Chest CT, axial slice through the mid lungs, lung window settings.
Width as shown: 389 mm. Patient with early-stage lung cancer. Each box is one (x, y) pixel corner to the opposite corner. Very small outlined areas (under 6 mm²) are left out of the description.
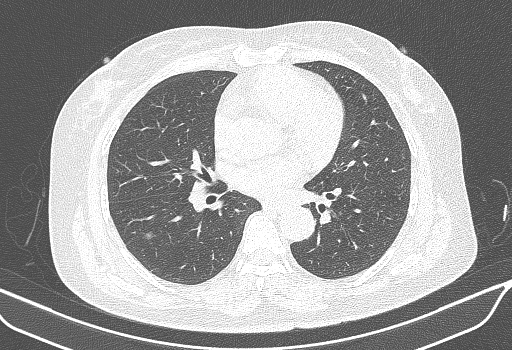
Nodule within the mid right lung, with aerated lung around it, posteriorly, about 12 by 8 mm in this plane. This slice lies near the lower end of the tumor. Location on the image: (138, 230) to (153, 239).